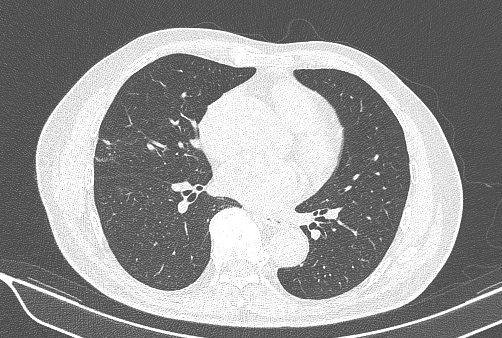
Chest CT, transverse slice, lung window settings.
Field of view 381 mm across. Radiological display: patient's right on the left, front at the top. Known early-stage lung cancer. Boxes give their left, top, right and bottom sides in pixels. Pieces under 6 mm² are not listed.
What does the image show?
Nodule within the right lung, with aerated lung around it, about 14 x 13 mm in this plane. This is the known early-stage lung cancer.
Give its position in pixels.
It lies within left=105, top=142, right=121, bottom=157.